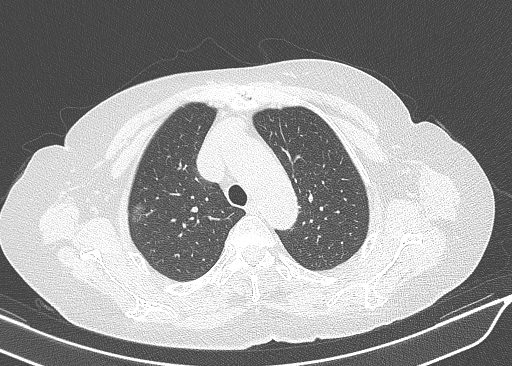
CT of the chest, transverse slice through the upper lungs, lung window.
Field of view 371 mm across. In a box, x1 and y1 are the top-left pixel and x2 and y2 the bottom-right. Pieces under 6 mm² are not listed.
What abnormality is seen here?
There is a pure ground-glass nodule in the upper right lung, surrounded by aerated lung, measuring about 14 by 12 mm on this slice. Primary lung cancer should be considered.
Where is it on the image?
Its bounding box is x1=132 y1=205 x2=145 y2=222.